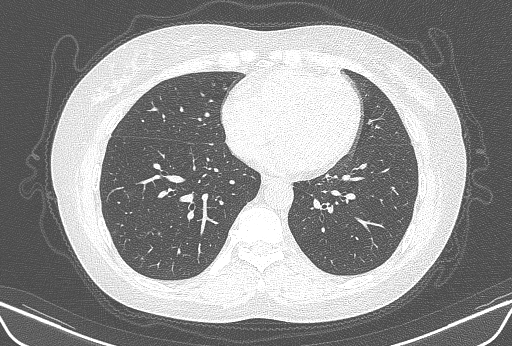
Thoracic CT, axial slice, lung window (level -700, width 1500 HU).
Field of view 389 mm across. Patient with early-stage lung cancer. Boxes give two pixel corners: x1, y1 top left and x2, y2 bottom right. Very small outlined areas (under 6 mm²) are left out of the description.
Findings: This slice shows a nodule in the lower right lung, surrounded by aerated lung, about 8 x 5 mm. The tumor is larger on the slices above. Location on the image: x1=125 y1=190 x2=131 y2=199.